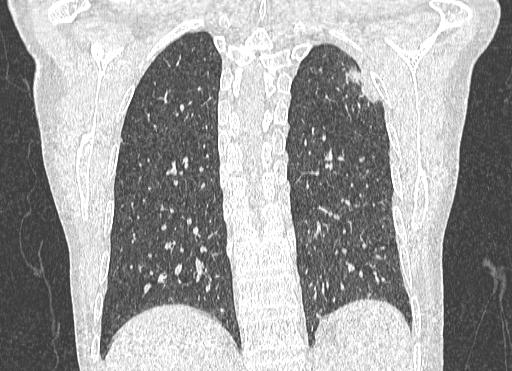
Thoracic CT, coronal reformat, lung window (level -600, width 1600 HU).
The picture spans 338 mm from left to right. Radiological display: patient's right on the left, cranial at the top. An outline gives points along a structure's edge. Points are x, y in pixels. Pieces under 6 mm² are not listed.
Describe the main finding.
This plane shows a mass in the upper left lung, about 3.2 x 1.5 cm. Only the margin of the tumor lies in this plane.
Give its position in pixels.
Its edge follows (348, 65) (358, 65) (361, 71) (365, 71) (369, 74) (370, 78) (373, 80) (373, 85) (381, 91) (381, 97) (377, 102) (369, 104) (363, 97) (361, 91) (362, 85) (354, 85) (351, 79) (344, 78) (344, 71) (346, 70).